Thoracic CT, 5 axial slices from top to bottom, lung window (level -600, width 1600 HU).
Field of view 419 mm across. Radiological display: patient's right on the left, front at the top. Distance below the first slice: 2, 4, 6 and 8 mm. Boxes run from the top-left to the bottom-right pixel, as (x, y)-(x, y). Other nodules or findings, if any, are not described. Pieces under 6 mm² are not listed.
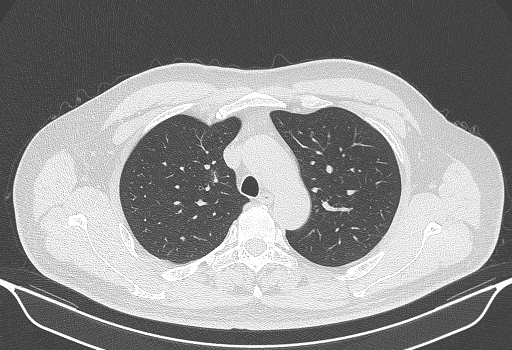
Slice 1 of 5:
This slice shows a nodule in the upper right lung, surrounded by aerated lung, about 9 x 7 mm. It lies within (208, 171)-(218, 179).
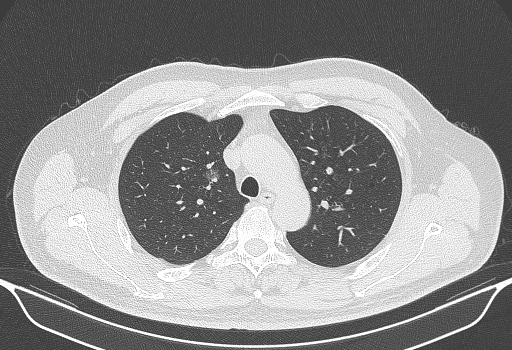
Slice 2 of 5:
This slice shows a nodule in the right lung, surrounded by aerated lung, about 13 by 11 mm. Its bounding box is (205, 168)-(220, 180).
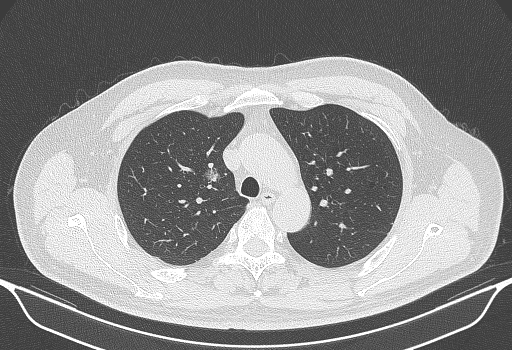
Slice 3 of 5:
It measures about 13 by 12 mm on this slice. Position: (205, 168)-(220, 181).
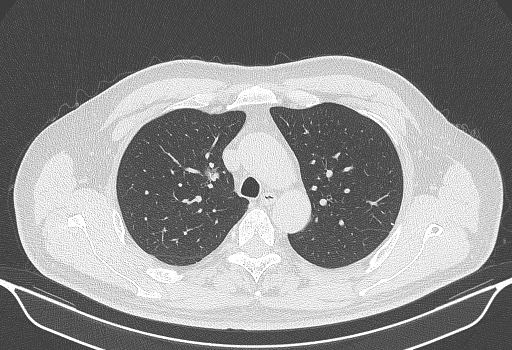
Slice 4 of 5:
It measures about 15 by 12 mm on this slice. It lies within (203, 168)-(219, 180).
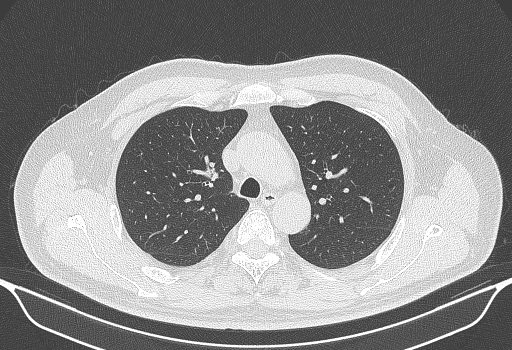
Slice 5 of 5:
A nodule is seen within the right lung; it measures about 14 x 11 mm here. It lies within (203, 168)-(219, 180).
Conclusion: Nodule measuring 1.5 x 1.2 cm on its widest slice and 14 mm from top to bottom, volume about 0.95 mL. Primary lung cancer should be considered.